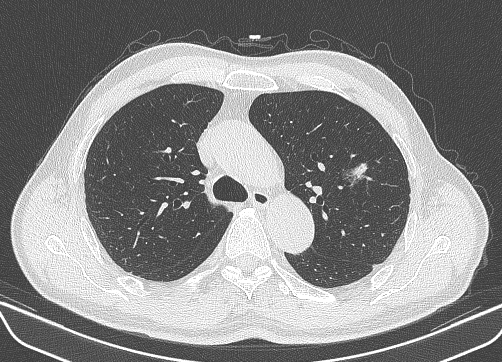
CT of the lungs, transverse slice, lung window settings.
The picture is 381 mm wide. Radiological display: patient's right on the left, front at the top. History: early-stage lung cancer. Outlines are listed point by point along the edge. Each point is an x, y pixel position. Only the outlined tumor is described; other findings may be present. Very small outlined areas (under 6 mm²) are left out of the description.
Findings: There is a nodule within the left lung, with aerated lung around it, measuring about 2.1 x 1.4 cm on this slice. Its edge follows 362,163 368,167 363,173 364,175 363,178 360,179 357,183 350,186 345,181 346,179 343,175 346,170 353,168 358,164.
IMPRESSION: This is the known early-stage lung cancer.